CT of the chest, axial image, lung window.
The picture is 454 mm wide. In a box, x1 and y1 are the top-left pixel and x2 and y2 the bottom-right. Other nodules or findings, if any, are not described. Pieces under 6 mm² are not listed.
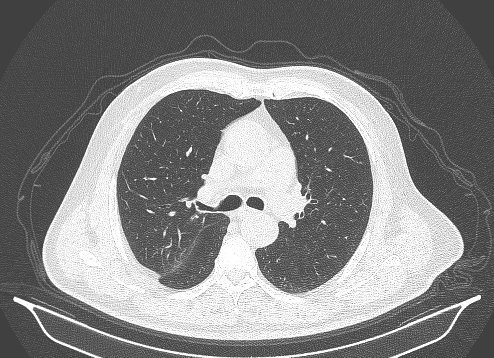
Findings: Pure ground-glass nodule within the right lung, with aerated lung around it, about 10 x 9 mm in this plane. Location on the image: x1=150 y1=226 x2=158 y2=236.
Conclusion: Concerning for primary lung cancer.